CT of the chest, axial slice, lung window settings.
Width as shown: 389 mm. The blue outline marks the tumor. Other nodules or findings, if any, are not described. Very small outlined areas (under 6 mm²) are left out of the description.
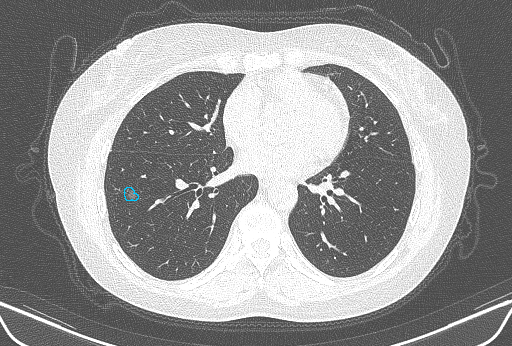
Findings: A nodule is seen within the right lung, with aerated lung around it; it measures about 11 by 9 mm here.
Summary: Primary lung cancer should be considered.